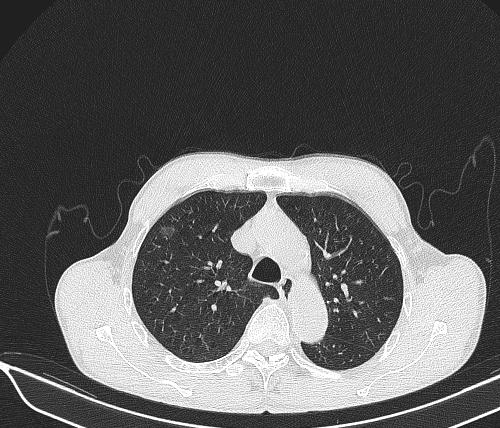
Thoracic CT, transverse slice, lung window.
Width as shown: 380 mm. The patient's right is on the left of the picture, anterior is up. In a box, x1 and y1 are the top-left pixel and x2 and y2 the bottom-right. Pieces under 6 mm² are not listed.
- Findings: Nodule within the right lung, with aerated lung around it, toward the front, about 1.2 x 1.0 cm in this plane.
- Position: It lies within x1=162 y1=226 x2=175 y2=237.
- Impression: Suspicious for primary lung cancer.